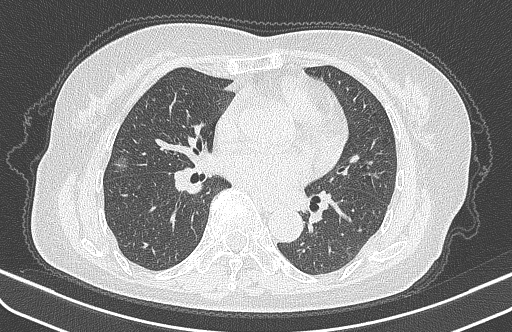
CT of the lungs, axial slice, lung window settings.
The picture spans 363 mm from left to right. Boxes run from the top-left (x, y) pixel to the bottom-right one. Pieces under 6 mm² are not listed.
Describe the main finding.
There is a nodule in the right lung, surrounded by aerated lung, measuring about 13 by 11 mm on this slice. Suspicious for primary lung cancer.
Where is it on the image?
It lies within (115, 157) to (129, 174).